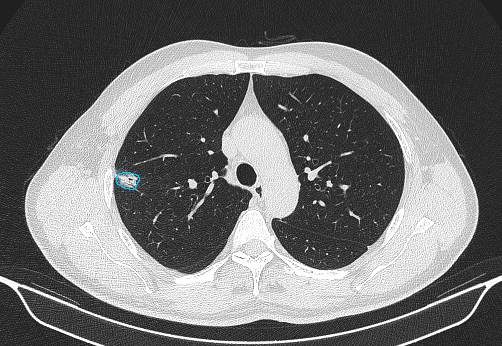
CT of the chest, axial slice, lung window (level -500, width 1400 HU).
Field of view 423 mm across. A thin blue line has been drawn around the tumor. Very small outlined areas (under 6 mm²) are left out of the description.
{"findings": "This slice shows a solid nodule within the right lung, with aerated lung around it, about 1.9 x 1.4 cm.", "impression": "Suspicious for primary lung cancer."}